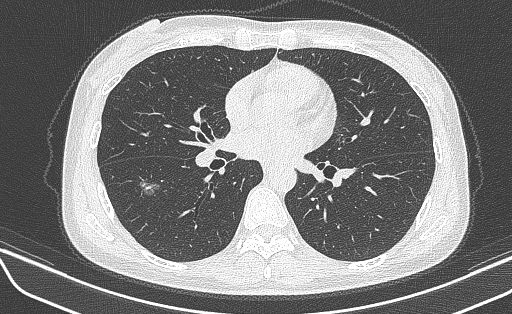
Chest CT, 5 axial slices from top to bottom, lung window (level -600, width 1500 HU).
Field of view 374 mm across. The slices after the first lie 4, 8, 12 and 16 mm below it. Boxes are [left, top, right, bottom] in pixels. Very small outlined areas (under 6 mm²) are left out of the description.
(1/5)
This slice shows a nodule in the mid right lung, surrounded by aerated lung, about 17 by 12 mm.
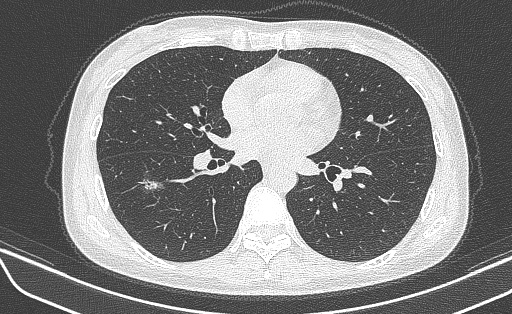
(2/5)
It measures about 18 x 16 mm on this slice.
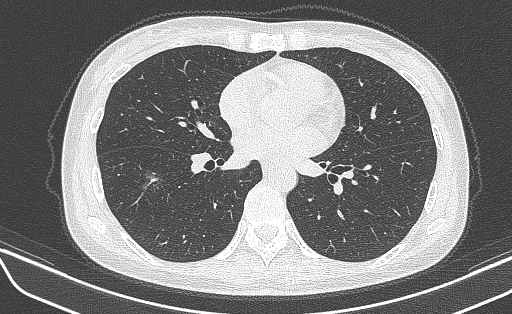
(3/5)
The nodule measures about 20 x 18 mm here.
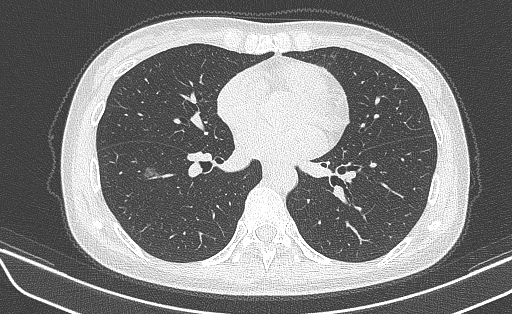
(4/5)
The nodule measures about 17 x 9 mm here.
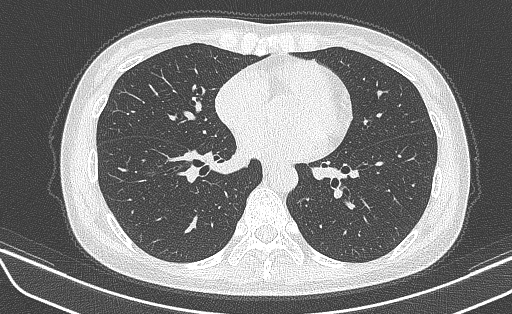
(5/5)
A nodule is seen within the right lung, with aerated lung around it; it measures about 10 x 5 mm here. The tumor is larger on the slices above. Location on the image: [146, 170, 158, 176].
Summary: Nodule measuring 2.0 x 1.8 cm on its widest slice and 22 mm from top to bottom, volume about 2.5 mL. Primary lung cancer should be considered.